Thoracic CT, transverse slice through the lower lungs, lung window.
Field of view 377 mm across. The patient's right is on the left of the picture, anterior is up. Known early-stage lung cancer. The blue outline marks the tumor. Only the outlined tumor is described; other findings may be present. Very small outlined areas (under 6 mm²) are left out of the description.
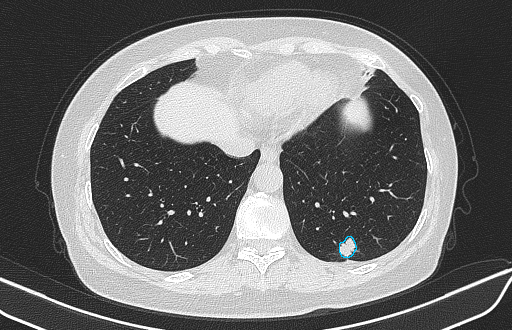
On this image: There is a solid nodule in the lower left lung, surrounded by aerated lung, posteriorly, measuring about 15 x 12 mm on this slice.
Summary: This is the known early-stage lung cancer.